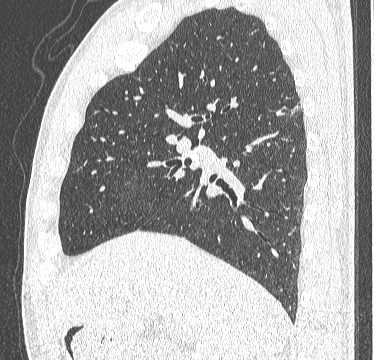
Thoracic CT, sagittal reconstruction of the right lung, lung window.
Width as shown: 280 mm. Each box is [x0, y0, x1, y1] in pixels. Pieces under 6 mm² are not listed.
Nodule in the right lung, posteriorly, about 1.5 x 1.3 cm in this plane. Its bounding box is [282, 105, 298, 122]. Primary lung cancer should be considered.